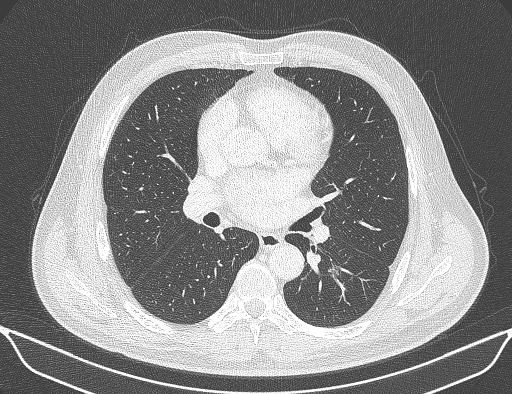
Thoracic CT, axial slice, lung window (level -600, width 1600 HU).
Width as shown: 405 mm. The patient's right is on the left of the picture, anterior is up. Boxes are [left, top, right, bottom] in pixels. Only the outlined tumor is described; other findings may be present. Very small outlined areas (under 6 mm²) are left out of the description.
Description: Nodule in the mid left lung, surrounded by aerated lung, posteriorly, about 12 by 10 mm in this plane. Its bounding box is [327, 265, 339, 277].
Impression: Primary lung cancer should be considered.